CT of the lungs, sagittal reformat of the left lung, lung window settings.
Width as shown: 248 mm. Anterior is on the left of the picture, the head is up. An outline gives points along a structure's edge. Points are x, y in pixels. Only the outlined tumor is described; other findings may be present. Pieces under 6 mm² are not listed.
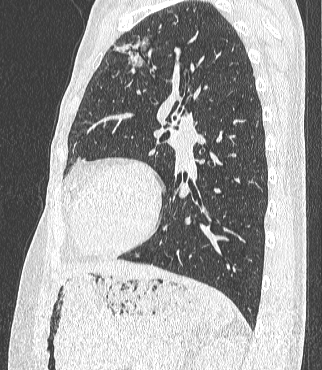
This plane shows a nodule in the upper left lung, surrounded by aerated lung, anteriorly, about 33 x 25 mm. Its edge follows 144,34 150,40 151,44 145,49 145,55 149,57 149,60 146,61 142,65 141,68 138,68 136,65 129,65 128,58 120,54 119,52 116,56 112,55 111,52 115,45 122,45 124,42 130,43 136,42. Primary lung cancer should be considered.